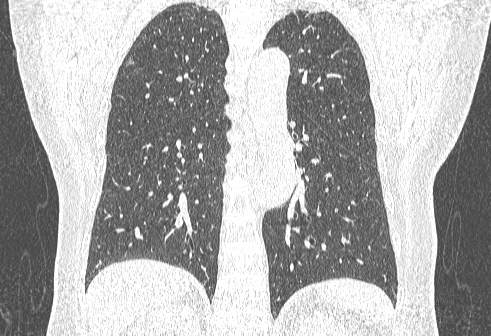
Chest CT, coronal reformatted image, lung window.
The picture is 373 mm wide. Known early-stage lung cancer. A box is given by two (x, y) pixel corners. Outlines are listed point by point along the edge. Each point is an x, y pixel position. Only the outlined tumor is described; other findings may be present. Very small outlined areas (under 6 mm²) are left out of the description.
Two separate areas of tumor are outlined on this plane. The tumor lies in the upper right lung. Part 1 measures about 15 by 8 mm. Part 2 measures about 9 by 7 mm. Only the margin of the tumor lies in this plane. Part 1. Outline: (132, 53) (136, 53) (137, 57) (133, 58) (131, 69) (129, 67) (126, 69) (124, 66) (124, 63) (127, 60) (127, 58) (131, 56). Part 2. It lies within (133, 66)-(141, 75).